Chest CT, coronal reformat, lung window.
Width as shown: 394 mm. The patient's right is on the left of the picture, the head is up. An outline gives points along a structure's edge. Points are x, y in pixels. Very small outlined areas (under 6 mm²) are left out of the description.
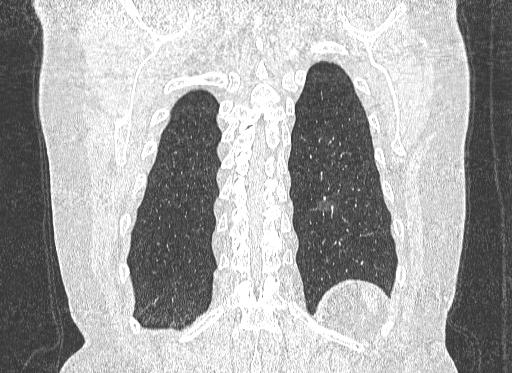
A nodule is seen in the lower left lung, surrounded by aerated lung; it measures about 15 x 12 mm here. Its outline runs through 321,198 332,199 334,203 332,211 329,211 327,207 317,207 317,201 319,201. Suspicious for primary lung cancer.